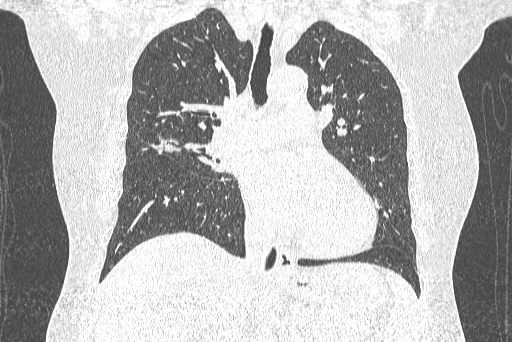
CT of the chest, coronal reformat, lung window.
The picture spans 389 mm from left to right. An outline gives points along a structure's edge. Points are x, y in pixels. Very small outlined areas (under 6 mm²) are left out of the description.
Solid nodule within the mid right lung, with aerated lung around it, about 23 x 15 mm in this plane. Its outline runs through 166,137 173,137 174,140 178,141 178,144 181,149 179,153 175,152 158,153 156,149 152,148 153,143 159,143 161,140 164,140. Suspicious for primary lung cancer.